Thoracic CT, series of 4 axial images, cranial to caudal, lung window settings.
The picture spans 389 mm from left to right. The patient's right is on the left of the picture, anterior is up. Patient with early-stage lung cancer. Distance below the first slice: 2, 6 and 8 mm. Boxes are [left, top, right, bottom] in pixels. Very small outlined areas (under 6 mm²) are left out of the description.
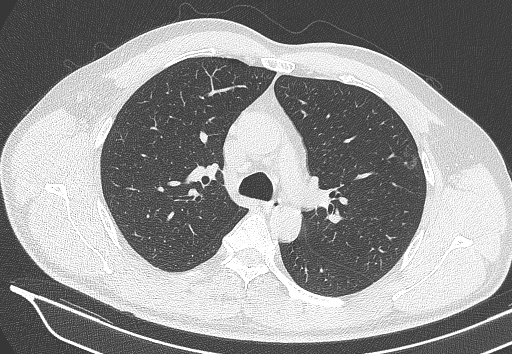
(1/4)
This slice shows a nodule in the left lung, surrounded by aerated lung, about 15 by 11 mm. Position: [401, 152, 416, 169].
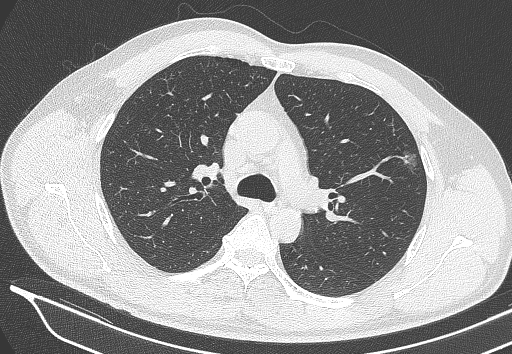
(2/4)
At this level it is about 15 x 13 mm. Its bounding box is [400, 152, 416, 169].
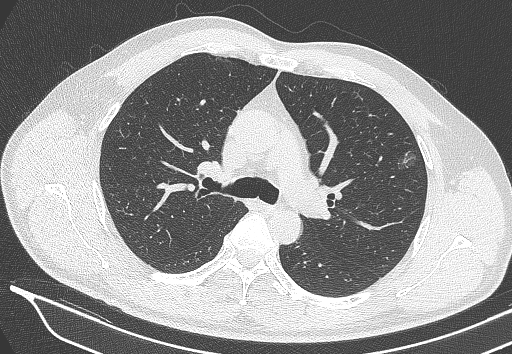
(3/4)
At this level it is about 16 by 14 mm. Position: [399, 151, 415, 169].
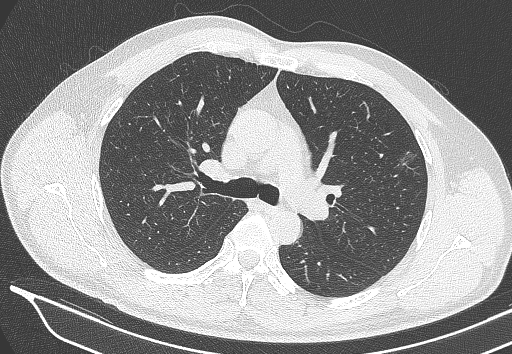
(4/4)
The nodule measures about 1.5 x 1.3 cm here. It lies within [399, 152, 414, 169].
Summary: Nodule measuring 1.6 x 1.4 cm on its widest slice and 16 mm from top to bottom, volume about 1.6 mL. In keeping with the known early-stage lung cancer.